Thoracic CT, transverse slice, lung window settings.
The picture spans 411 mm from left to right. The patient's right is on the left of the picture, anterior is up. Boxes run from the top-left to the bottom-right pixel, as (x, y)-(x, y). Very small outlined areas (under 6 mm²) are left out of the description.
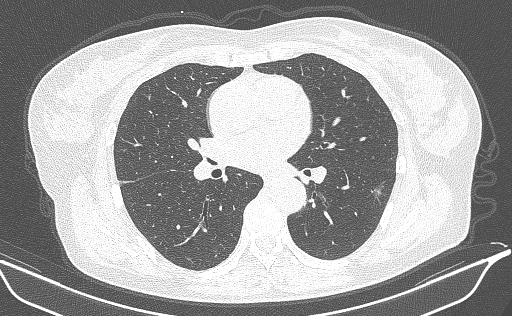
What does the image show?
This slice shows a nodule within the mid left lung, with aerated lung around it, about 1.2 x 1.1 cm. Concerning for primary lung cancer.
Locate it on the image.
It lies within (371, 185)-(383, 199).